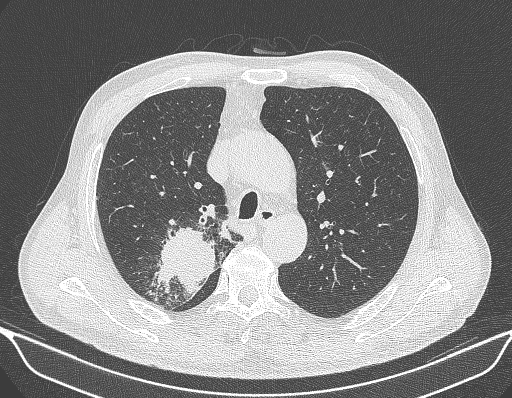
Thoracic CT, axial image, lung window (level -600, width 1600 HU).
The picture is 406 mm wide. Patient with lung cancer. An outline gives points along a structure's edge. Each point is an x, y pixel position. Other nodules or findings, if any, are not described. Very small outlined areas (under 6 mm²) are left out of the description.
Description: There is a solid mass in the upper right lung, posteriorly, measuring about 5.6 x 4.9 cm on this slice. Its edge follows 183,226 192,227 209,237 213,242 211,248 215,252 214,270 199,280 197,290 193,294 185,292 178,278 167,285 162,285 157,283 162,279 155,275 161,263 163,243.
IMPRESSION: In keeping with the known lung cancer.